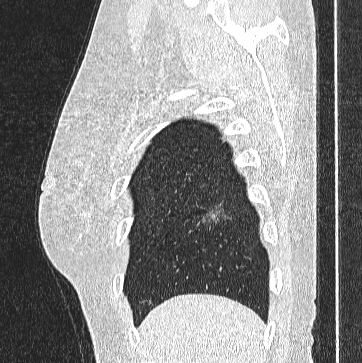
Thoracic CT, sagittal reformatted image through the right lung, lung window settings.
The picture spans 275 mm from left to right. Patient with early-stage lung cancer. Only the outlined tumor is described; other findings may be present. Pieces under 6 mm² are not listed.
Findings: There is a nodule within the lower right lung, with aerated lung around it, measuring about 22 x 19 mm on this plane.
Summary: In keeping with the known early-stage lung cancer.